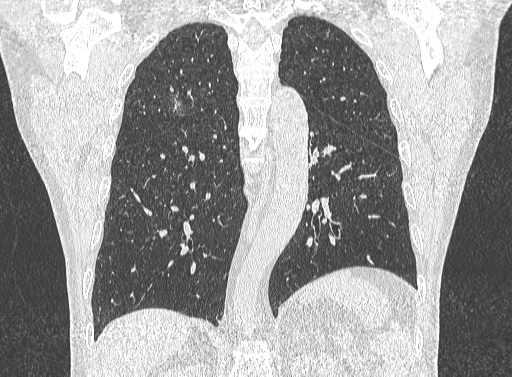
Chest CT, coronal reformatted image, lung window settings.
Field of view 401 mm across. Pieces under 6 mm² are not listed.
Description: Nodule within the right lung, with aerated lung around it, about 20 x 17 mm in this plane.
IMPRESSION: Concerning for primary lung cancer.